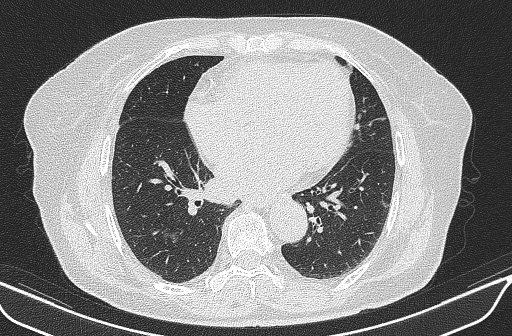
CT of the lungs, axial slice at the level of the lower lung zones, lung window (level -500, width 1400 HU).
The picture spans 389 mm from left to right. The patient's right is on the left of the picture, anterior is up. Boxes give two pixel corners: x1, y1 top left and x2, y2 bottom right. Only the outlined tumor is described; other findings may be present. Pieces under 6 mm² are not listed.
This slice shows a nodule within the lower right lung, with aerated lung around it, posteriorly, about 14 by 11 mm. Its bounding box is x1=162 y1=227 x2=177 y2=242. Concerning for primary lung cancer.